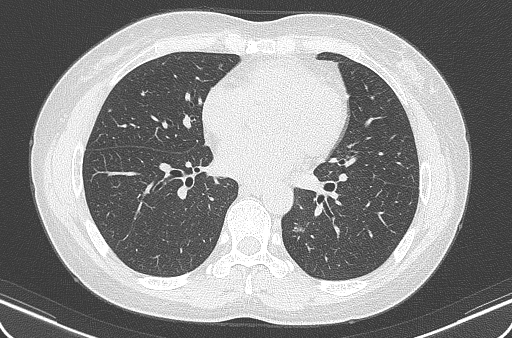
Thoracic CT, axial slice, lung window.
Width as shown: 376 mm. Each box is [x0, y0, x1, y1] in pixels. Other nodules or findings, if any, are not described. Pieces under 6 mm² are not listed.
On this image: Nodule in the left lung, toward the back, about 9 by 7 mm in this plane. It lies within [296, 226, 303, 235].
Impression: Concerning for primary lung cancer.